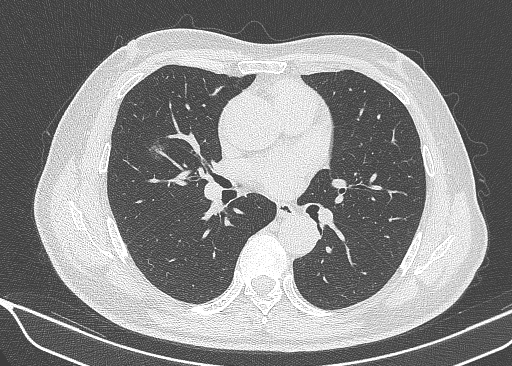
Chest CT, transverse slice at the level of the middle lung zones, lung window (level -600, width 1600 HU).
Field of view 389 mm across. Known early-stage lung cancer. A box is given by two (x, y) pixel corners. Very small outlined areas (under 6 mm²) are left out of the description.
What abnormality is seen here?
There is a ground-glass nodule in the mid right lung, surrounded by aerated lung, measuring about 16 by 14 mm on this slice. In keeping with the known early-stage lung cancer.
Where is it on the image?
Its bounding box is (150, 141)-(167, 160).